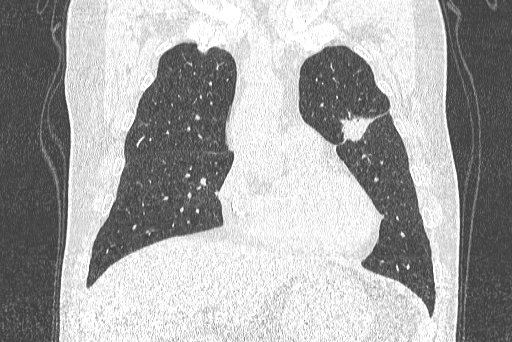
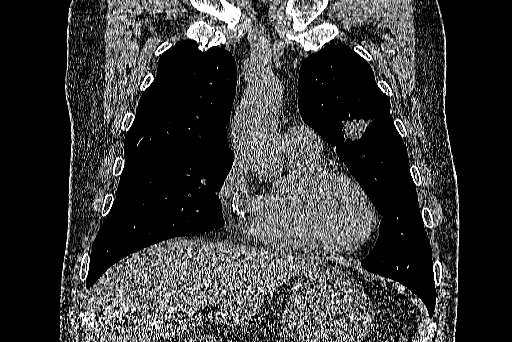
CT of the lungs, coronal reconstruction, shown in a lung window and a soft-tissue window.
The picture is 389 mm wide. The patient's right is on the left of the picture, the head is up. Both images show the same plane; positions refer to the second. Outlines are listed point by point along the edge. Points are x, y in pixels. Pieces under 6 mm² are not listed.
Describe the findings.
There is a solid nodule within the mid left lung, with aerated lung around it, measuring about 25 x 21 mm on this plane. Suspicious for primary lung cancer.
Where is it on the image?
Its edge follows 356,115 366,117 367,120 370,120 370,125 366,128 361,140 350,139 347,141 343,135 342,126 348,120 349,116 354,117.